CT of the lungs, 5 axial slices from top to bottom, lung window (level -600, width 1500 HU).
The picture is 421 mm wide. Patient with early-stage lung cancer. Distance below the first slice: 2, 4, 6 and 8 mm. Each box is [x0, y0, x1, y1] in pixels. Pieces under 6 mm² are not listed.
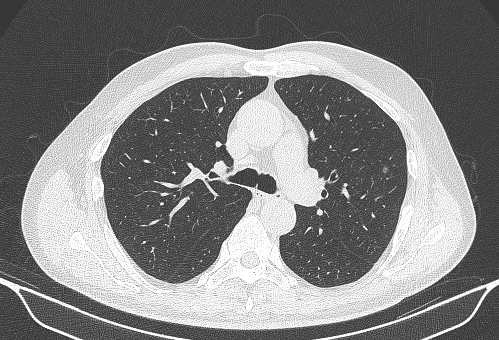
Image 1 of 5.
There is a nodule within the left lung, with aerated lung around it, measuring about 9 by 9 mm on this slice. The tumor is larger on the slices below. It lies within [381, 166, 390, 174].
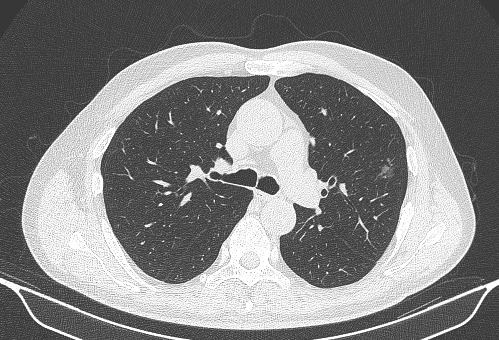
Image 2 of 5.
At this level it is about 12 x 12 mm. Location on the image: [379, 165, 392, 178].
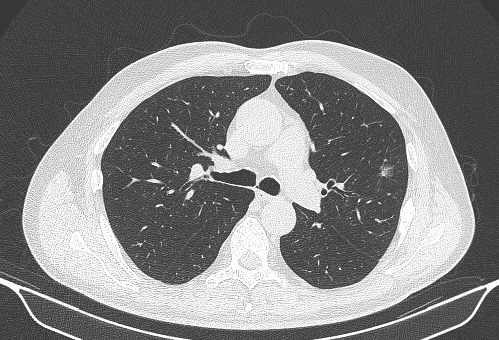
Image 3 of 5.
It measures about 12 x 12 mm on this slice. It lies within [380, 165, 392, 176].
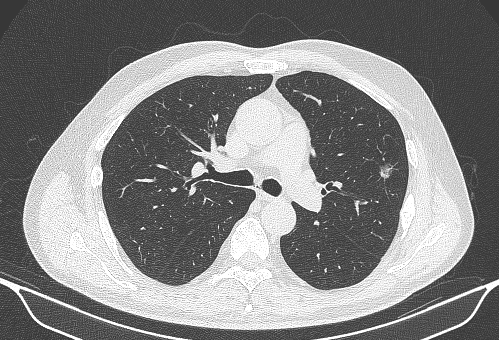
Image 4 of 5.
It measures about 1.4 x 1.3 cm on this slice. Position: [379, 164, 392, 178].
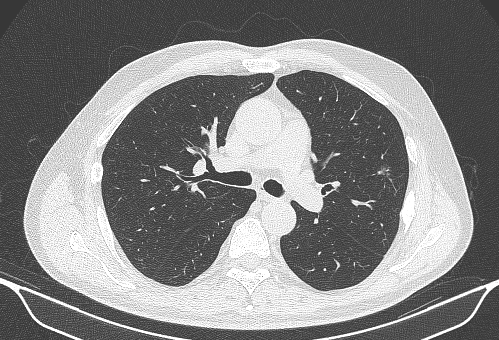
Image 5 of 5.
There is a nodule within the mid left lung, with aerated lung around it, measuring about 12 by 12 mm on this slice. Position: [379, 165, 391, 178].
Impression: Nodule measuring 14 x 13 mm on its widest slice and 13 mm from top to bottom, volume about 0.87 mL. In keeping with the known early-stage lung cancer.